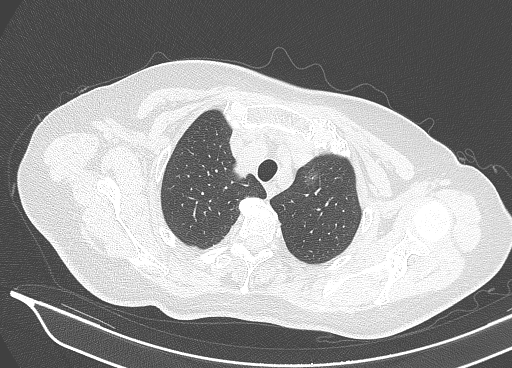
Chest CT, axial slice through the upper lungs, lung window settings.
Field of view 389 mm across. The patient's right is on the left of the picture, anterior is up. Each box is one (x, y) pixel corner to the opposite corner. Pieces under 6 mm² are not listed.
Findings: A pure ground-glass nodule is seen within the upper left lung, with aerated lung around it; it measures about 17 by 13 mm here. Its bounding box is (300, 166) to (320, 186).
IMPRESSION: Primary lung cancer should be considered.